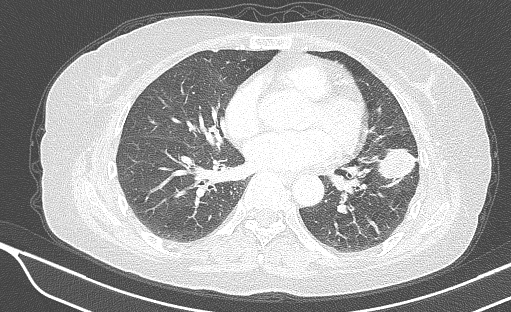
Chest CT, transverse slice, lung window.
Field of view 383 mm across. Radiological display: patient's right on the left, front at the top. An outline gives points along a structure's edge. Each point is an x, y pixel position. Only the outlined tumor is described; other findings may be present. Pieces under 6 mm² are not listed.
{"findings": "Solid mass within the left lung, with aerated lung around it, about 3.2 x 2.2 cm in this plane.", "position": "(399, 148) (406, 149) (414, 155) (415, 159) (412, 169) (410, 171) (411, 172) (395, 179) (387, 177) (385, 175) (378, 175) (383, 174) (380, 171) (381, 167) (380, 165) (381, 162) (387, 156) (387, 154).", "impression": "Primary lung cancer should be considered."}